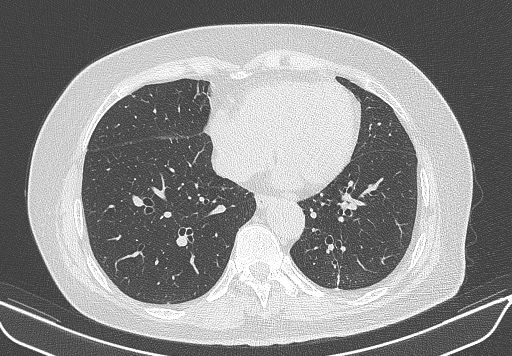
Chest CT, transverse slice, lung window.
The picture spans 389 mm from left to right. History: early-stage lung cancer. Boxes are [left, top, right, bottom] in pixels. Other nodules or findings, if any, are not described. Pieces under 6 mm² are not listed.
{"findings": "There is a nodule in the lower left lung, surrounded by aerated lung, posteriorly, measuring about 8 by 5 mm on this slice. This slice lies near the upper end of the tumor.", "position": "[336, 275, 342, 285]."}